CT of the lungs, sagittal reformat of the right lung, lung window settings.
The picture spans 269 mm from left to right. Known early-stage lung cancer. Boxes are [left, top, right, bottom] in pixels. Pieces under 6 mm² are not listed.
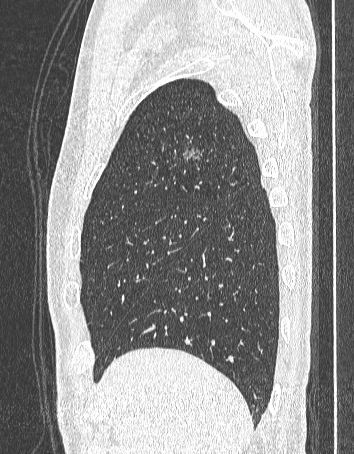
- Findings: Nodule in the mid right lung, surrounded by aerated lung, about 1.5 x 1.4 cm in this plane.
- Position: Its bounding box is [184, 147, 200, 162].
- Impression: This is the known early-stage lung cancer.